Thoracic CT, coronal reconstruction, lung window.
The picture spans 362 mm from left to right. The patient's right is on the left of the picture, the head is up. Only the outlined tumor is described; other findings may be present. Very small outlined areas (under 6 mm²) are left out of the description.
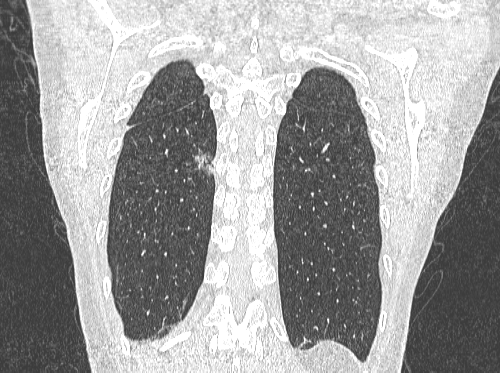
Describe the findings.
A nodule is seen within the mid right lung; it measures about 18 x 14 mm here. Suspicious for primary lung cancer.